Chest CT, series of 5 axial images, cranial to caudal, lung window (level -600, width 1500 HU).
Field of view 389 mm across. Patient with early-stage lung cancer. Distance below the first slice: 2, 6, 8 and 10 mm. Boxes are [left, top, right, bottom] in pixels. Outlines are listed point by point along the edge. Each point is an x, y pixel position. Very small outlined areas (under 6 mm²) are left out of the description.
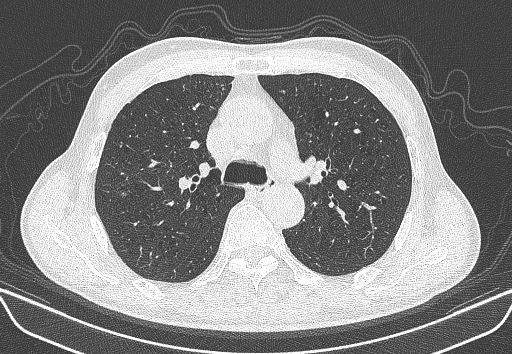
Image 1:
There is a nodule within the right lung, with aerated lung around it, measuring about 8 by 5 mm on this slice. This slice lies near the upper end of the tumor. It lies within [119, 191, 128, 197].
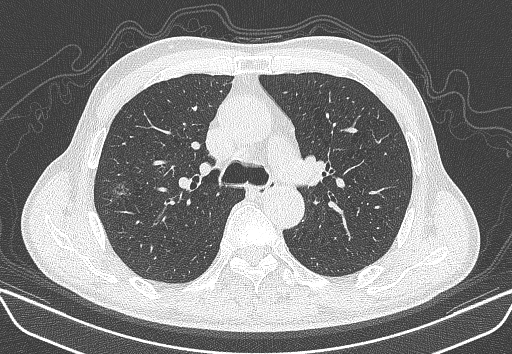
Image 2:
The nodule measures about 17 by 15 mm here. Its edge follows 118,184 120,185 125,184 126,188 129,190 130,193 130,195 127,198 127,201 123,205 121,197 118,195 111,194 112,190 117,189 116,186.
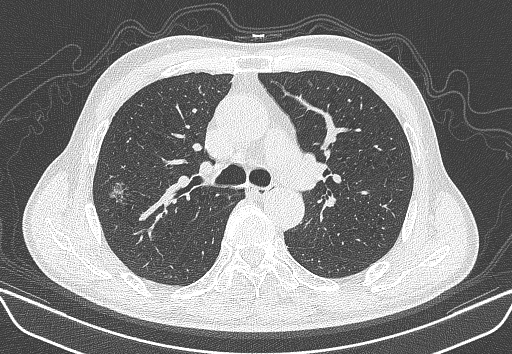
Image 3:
There is a nodule in the mid right lung, surrounded by aerated lung, measuring about 19 x 17 mm on this slice. Location on the image: [109, 183, 129, 206].
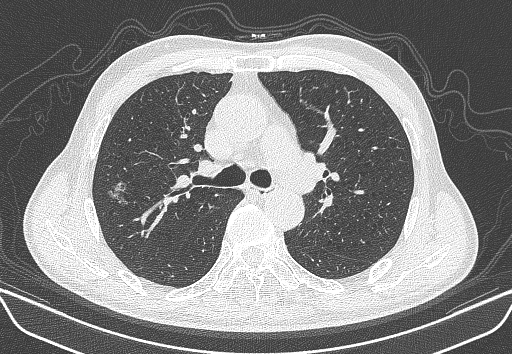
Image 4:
It measures about 20 by 16 mm on this slice. Position: [108, 182, 130, 205].
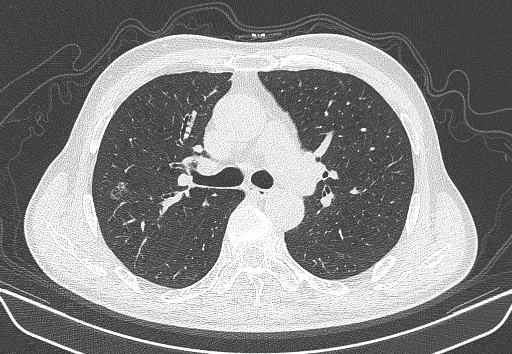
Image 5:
It measures about 1.8 x 1.5 cm on this slice. It lies within [109, 182, 129, 204].
IMPRESSION: Nodule measuring 20 by 16 mm on its widest slice and 17 mm from top to bottom, volume about 1.9 mL. In keeping with the known early-stage lung cancer.